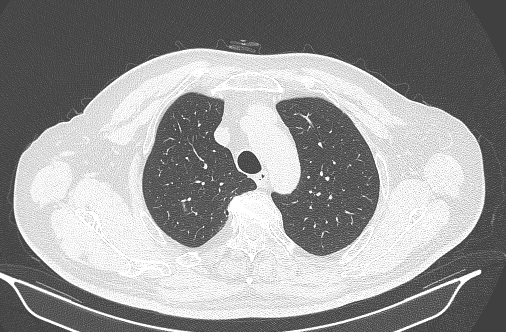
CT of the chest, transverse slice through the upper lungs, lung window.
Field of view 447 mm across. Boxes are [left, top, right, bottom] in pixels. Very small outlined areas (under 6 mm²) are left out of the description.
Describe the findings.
A nodule is seen within the upper right lung, with aerated lung around it; it measures about 8 by 6 mm here. This slice lies near the lower end of the tumor.
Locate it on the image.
Position: [181, 203, 187, 210].